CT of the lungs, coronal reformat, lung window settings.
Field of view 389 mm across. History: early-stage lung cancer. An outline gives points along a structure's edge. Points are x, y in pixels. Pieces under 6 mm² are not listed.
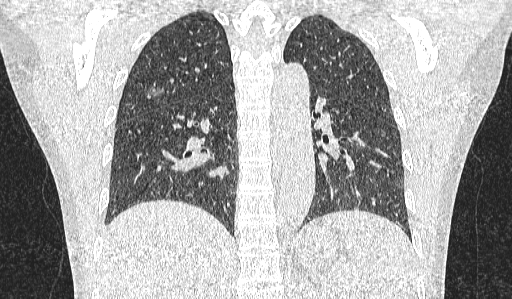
There is a nodule within the mid right lung, with aerated lung around it, measuring about 14 x 12 mm on this plane. Its edge follows 153,83 155,84 157,88 161,88 162,94 160,96 152,96 149,99 146,96 147,88. In keeping with the known early-stage lung cancer.